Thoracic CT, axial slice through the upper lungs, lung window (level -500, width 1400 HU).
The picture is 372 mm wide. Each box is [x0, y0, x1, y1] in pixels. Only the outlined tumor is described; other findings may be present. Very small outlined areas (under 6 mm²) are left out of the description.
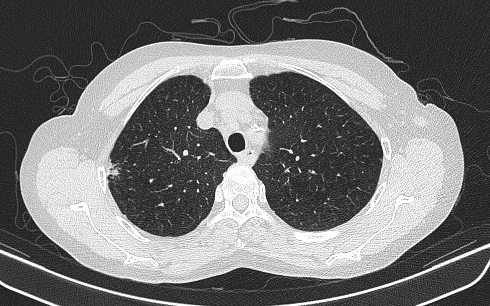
A solid nodule is seen in the upper right lung; it measures about 1.2 x 1.2 cm here. Location on the image: [107, 163, 122, 176]. Concerning for primary lung cancer.